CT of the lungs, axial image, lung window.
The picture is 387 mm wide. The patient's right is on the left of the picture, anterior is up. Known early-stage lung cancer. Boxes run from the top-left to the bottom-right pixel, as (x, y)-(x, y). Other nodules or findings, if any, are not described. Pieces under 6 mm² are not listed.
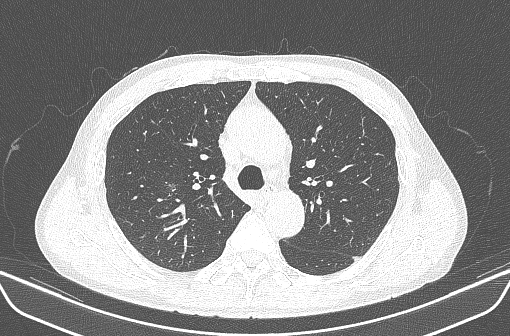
Findings: This slice shows a nodule within the right lung, with aerated lung around it, about 10 by 7 mm. Location on the image: (166, 182)-(177, 190).
Impression: This is the known early-stage lung cancer.